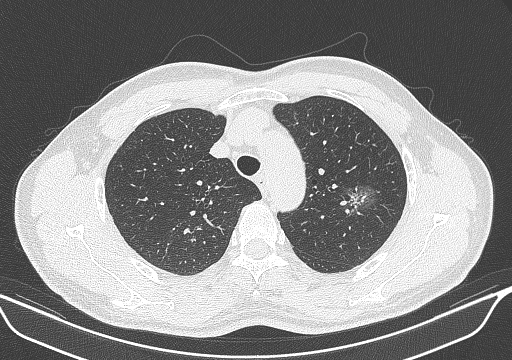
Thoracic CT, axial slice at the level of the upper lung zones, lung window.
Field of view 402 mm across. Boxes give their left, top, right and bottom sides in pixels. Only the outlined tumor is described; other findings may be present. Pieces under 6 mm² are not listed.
Lesion in the upper left lung, surrounded by aerated lung, about 29 x 22 mm in this plane. Position: left=343, top=186, right=374, bottom=214. Primary lung cancer should be considered.